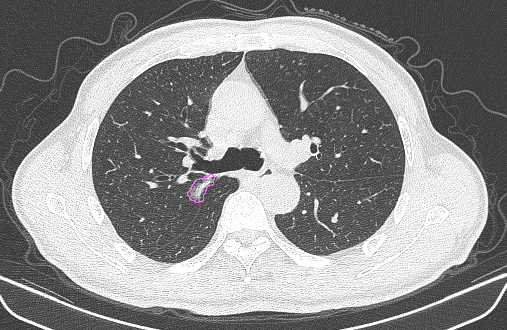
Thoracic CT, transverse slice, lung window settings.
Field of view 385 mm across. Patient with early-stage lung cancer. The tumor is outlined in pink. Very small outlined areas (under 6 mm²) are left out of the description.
Findings: Nodule within the right lung, about 24 x 13 mm in this plane.
Impression: This is the known early-stage lung cancer.